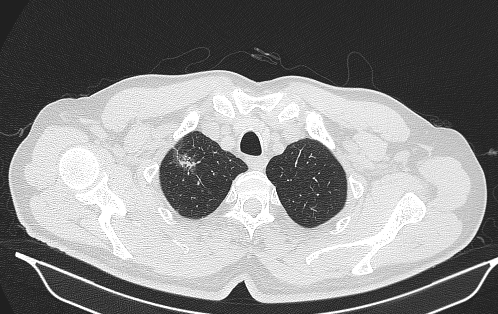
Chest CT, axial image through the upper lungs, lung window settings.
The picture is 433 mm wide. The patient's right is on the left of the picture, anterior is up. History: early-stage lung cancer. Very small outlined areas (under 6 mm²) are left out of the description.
- Findings: This slice shows a nodule in the upper right lung, surrounded by aerated lung, toward the front, about 28 x 18 mm.
- Impression: In keeping with the known early-stage lung cancer.